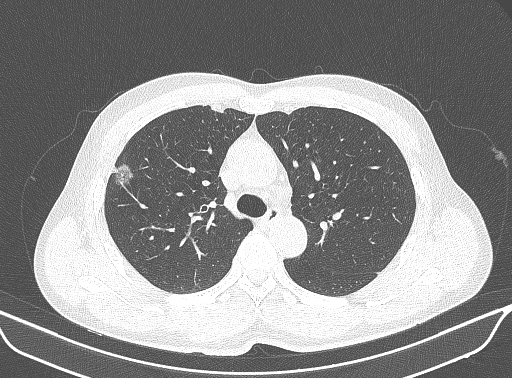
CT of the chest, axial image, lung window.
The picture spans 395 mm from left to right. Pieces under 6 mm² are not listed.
FINDINGS: A nodule is seen in the right lung; it measures about 19 by 17 mm here.
IMPRESSION: Suspicious for primary lung cancer.